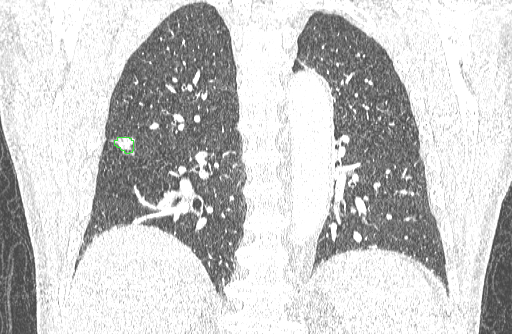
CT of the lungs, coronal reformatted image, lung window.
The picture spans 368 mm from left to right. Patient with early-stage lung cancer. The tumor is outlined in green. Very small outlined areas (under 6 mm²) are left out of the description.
Findings: A nodule is seen within the mid right lung, with aerated lung around it; it measures about 1.4 x 1.0 cm here.
Impression: In keeping with the known early-stage lung cancer.